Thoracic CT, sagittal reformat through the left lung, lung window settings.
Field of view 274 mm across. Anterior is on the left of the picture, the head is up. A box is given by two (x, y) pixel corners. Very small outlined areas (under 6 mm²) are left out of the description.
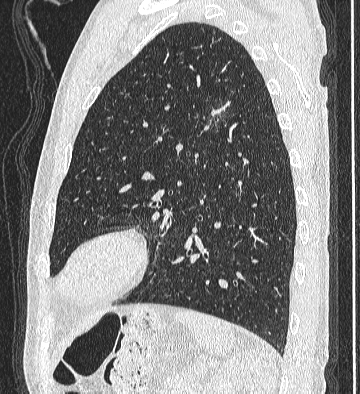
Lesion within the left lung, with aerated lung around it, about 29 by 18 mm in this plane. Its bounding box is (208, 96)-(233, 133). Concerning for primary lung cancer.